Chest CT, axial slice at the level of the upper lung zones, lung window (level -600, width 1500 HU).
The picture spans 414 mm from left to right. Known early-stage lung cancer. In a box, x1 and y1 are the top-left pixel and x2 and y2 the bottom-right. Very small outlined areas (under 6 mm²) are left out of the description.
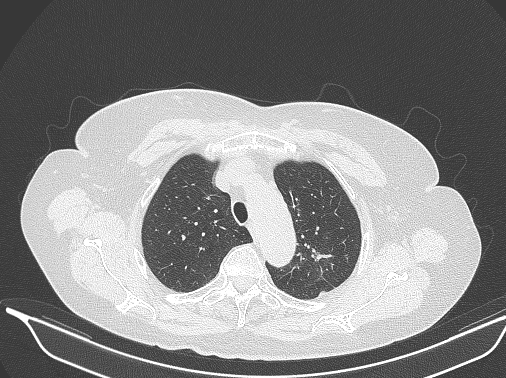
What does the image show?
Nodule within the upper left lung, with aerated lung around it, posteriorly, about 8 by 6 mm in this plane. This slice lies near the lower end of the tumor.
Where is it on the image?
Its bounding box is x1=315 y1=256 x2=323 y2=262.